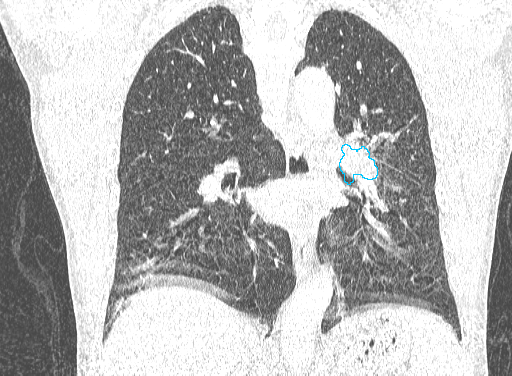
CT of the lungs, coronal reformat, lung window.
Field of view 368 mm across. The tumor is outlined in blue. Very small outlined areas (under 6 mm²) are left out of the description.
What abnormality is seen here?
A mass is seen in the mid left lung; it measures about 32 x 27 mm here. Concerning for primary lung cancer.